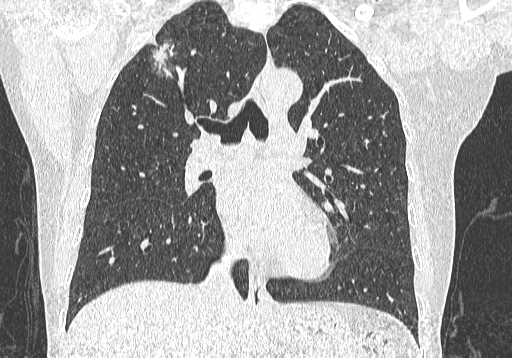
CT of the chest, coronal reformatted image, lung window (level -600, width 1500 HU).
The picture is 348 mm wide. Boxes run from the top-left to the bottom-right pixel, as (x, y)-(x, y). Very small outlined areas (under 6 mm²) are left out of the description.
A nodule is seen within the upper right lung, with aerated lung around it; it measures about 2.7 x 2.5 cm here. Location on the image: (150, 43)-(180, 78). Concerning for primary lung cancer.